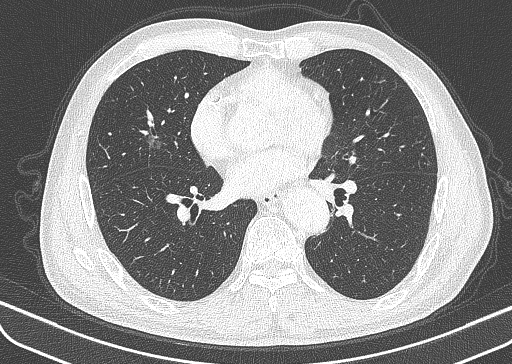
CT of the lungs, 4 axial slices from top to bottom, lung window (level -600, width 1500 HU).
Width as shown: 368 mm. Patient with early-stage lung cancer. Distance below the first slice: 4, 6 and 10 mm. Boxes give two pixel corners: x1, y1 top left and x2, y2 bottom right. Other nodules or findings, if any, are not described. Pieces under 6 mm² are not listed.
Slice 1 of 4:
There is a nodule within the mid right lung, with aerated lung around it, measuring about 14 x 12 mm on this slice. Location on the image: x1=146 y1=132 x2=162 y2=149.
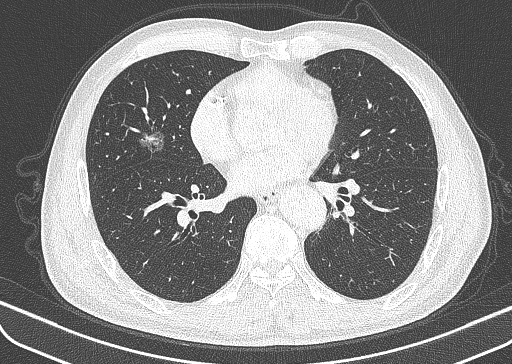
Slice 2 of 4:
There is a nodule within the right lung, with aerated lung around it, measuring about 19 x 18 mm on this slice.
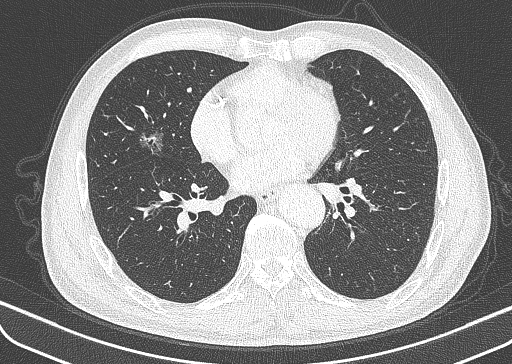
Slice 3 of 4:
It measures about 18 x 15 mm on this slice.
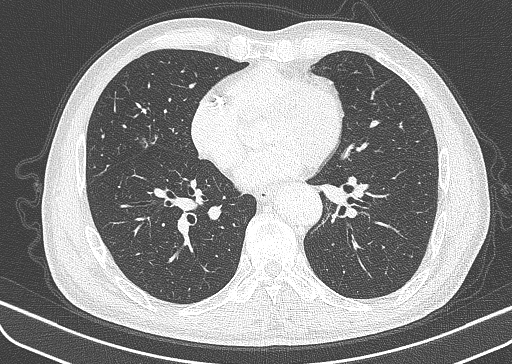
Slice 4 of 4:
It measures about 15 x 10 mm on this slice.
Conclusion: The nodule measures 19 x 18 mm at its widest and spans 16 mm craniocaudally. This is the known early-stage lung cancer.